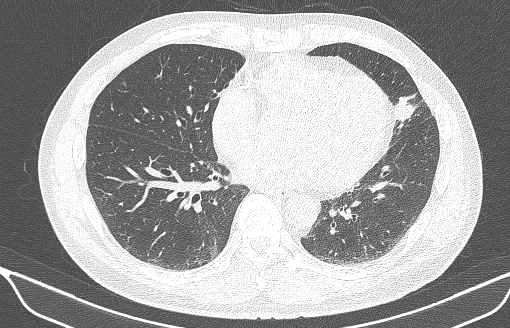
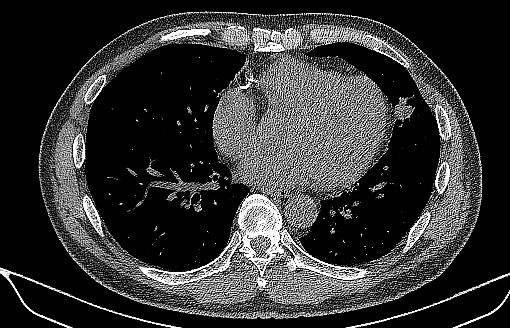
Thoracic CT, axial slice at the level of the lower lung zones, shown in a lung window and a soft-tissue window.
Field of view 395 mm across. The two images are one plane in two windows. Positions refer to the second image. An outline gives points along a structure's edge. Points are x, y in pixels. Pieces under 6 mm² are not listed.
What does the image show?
A solid nodule is seen within the lower left lung, anteriorly; it measures about 22 x 16 mm here. Primary lung cancer should be considered.
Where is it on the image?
Its edge follows 400,96 402,97 405,96 407,100 414,107 412,117 406,122 403,121 399,122 394,118 395,105.